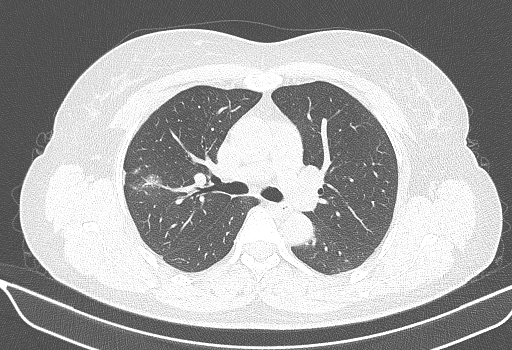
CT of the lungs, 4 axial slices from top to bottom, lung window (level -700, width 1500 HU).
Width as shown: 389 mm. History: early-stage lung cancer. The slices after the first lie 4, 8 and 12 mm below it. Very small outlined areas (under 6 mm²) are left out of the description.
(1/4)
This slice shows a nodule in the mid right lung, surrounded by aerated lung, about 23 x 15 mm.
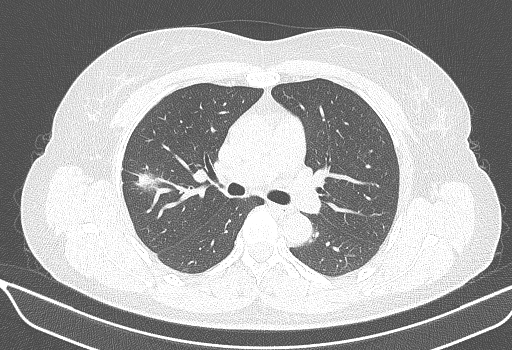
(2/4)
The nodule measures about 2.6 x 1.6 cm here.
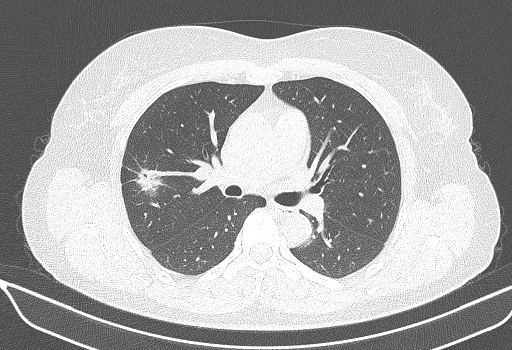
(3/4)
The nodule measures about 2.5 x 2.1 cm here.
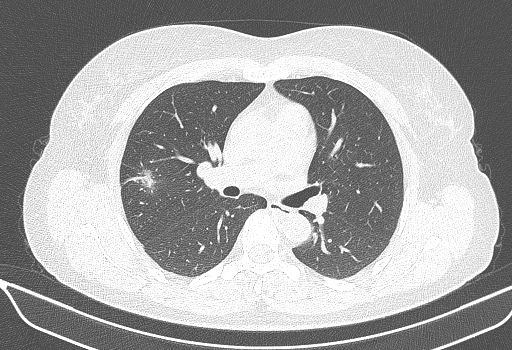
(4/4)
The nodule measures about 19 x 16 mm here.
Conclusion: Nodule measuring 25 x 21 mm on its widest slice and 21 mm from top to bottom, volume about 4.4 mL. In keeping with the known early-stage lung cancer.